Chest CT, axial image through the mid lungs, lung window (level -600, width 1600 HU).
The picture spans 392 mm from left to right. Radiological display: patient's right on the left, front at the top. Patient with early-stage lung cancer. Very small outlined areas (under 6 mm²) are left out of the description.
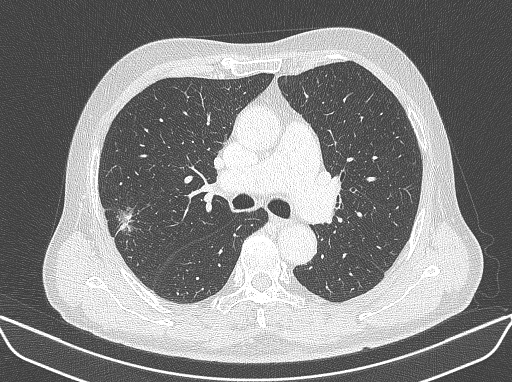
A nodule is seen in the mid right lung, surrounded by aerated lung; it measures about 2.3 x 1.8 cm here. In keeping with the known early-stage lung cancer.